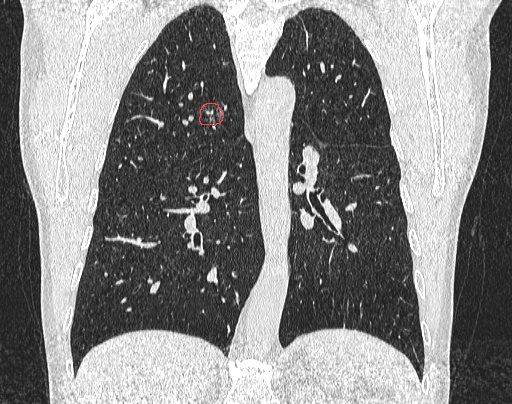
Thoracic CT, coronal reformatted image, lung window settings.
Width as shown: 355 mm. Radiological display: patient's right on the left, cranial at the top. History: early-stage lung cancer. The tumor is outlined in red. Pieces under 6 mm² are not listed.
FINDINGS: A nodule is seen in the right lung; it measures about 1.7 x 1.6 cm here.
Impression: In keeping with the known early-stage lung cancer.